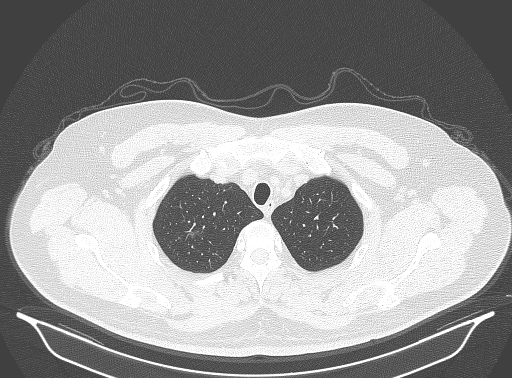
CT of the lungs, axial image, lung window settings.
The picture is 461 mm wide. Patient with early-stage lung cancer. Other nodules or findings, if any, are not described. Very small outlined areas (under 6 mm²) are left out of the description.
Description: Nodule in the upper right lung, surrounded by aerated lung, about 1.7 x 1.0 cm in this plane.
Impression: In keeping with the known early-stage lung cancer.